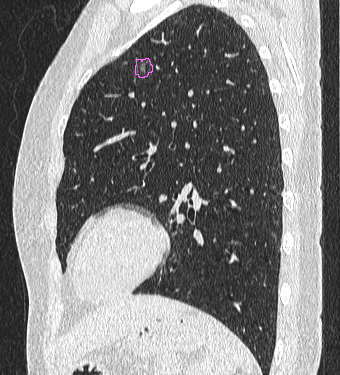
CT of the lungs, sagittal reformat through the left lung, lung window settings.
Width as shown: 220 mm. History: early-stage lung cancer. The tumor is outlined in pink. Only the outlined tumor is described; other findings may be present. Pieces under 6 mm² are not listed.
Findings: There is a nodule in the upper left lung, surrounded by aerated lung, toward the front, measuring about 13 by 12 mm on this plane.
Impression: In keeping with the known early-stage lung cancer.